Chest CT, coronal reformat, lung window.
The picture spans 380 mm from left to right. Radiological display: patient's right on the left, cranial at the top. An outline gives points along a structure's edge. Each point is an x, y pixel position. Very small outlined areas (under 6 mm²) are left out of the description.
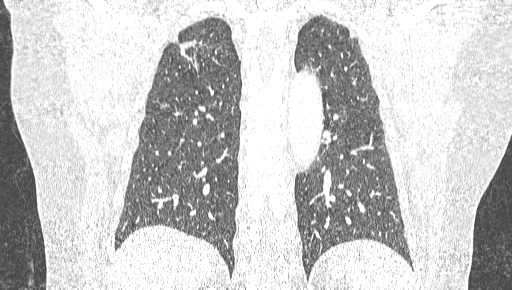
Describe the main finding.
This plane shows a nodule within the upper right lung, about 8 x 7 mm. Only the margin of the tumor lies in this plane.
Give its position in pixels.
Its outline runs through (187, 42) (189, 43) (194, 42) (195, 43) (194, 48) (192, 46) (191, 48) (187, 48) (186, 46).